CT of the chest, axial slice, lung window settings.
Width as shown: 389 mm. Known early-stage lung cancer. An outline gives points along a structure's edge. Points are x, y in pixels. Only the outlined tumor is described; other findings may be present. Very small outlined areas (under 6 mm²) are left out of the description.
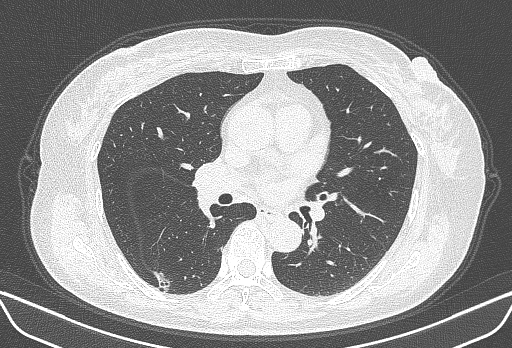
Nodule within the mid right lung, toward the back, about 19 x 9 mm in this plane. Its edge follows (153, 270) (161, 272) (164, 275) (164, 277) (168, 279) (169, 286) (167, 290) (164, 290) (161, 288) (159, 285) (159, 281) (152, 274). This is the known early-stage lung cancer.